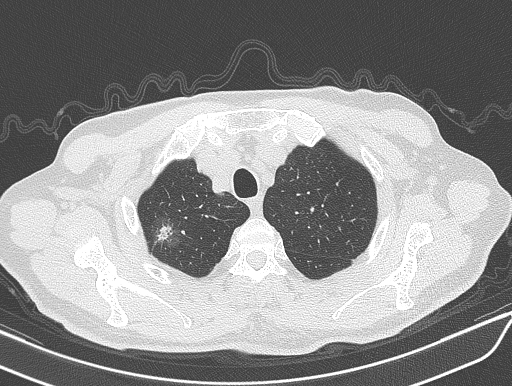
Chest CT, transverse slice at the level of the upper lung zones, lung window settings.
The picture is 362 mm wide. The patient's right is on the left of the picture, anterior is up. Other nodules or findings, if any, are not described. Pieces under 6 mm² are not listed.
Description: This slice shows a nodule in the upper right lung, surrounded by aerated lung, about 23 by 23 mm.
Summary: Primary lung cancer should be considered.